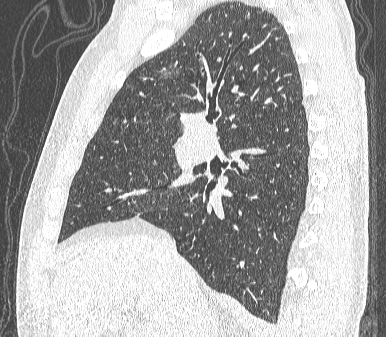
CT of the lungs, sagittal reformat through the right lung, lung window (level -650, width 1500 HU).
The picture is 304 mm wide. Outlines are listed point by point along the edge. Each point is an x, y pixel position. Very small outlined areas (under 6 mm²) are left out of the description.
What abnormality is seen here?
Nodule within the upper right lung, with aerated lung around it, toward the front, about 18 by 11 mm in this plane. Primary lung cancer should be considered.
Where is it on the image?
Its outline runs through 170,65 175,65 176,67 171,78 168,80 166,80 164,78 158,79 161,74 161,69 165,69 166,67 168,67.